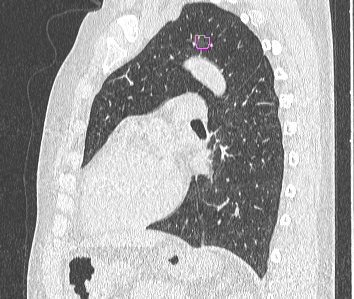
Thoracic CT, sagittal reformatted image of the left lung, lung window.
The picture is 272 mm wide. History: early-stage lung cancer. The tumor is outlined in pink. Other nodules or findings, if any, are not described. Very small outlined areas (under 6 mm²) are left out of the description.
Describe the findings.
This plane shows a nodule in the upper left lung, about 12 by 11 mm. In keeping with the known early-stage lung cancer.